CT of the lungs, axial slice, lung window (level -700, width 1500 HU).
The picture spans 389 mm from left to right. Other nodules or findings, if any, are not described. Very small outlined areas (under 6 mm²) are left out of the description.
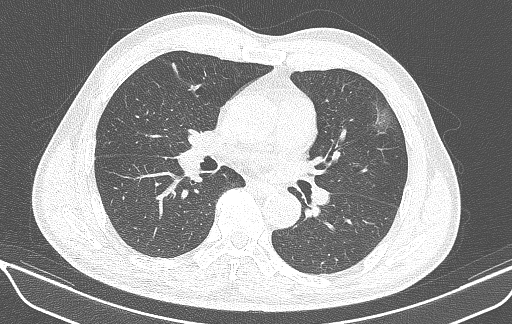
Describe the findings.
This slice shows a nodule within the mid left lung, with aerated lung around it, about 26 x 17 mm. Suspicious for primary lung cancer.